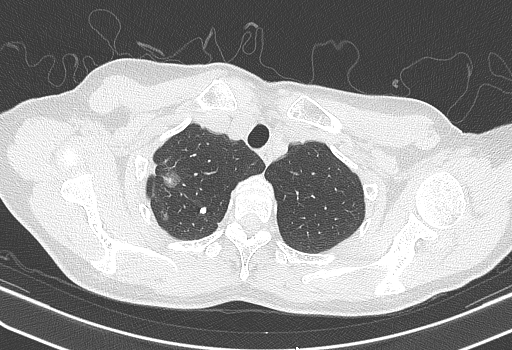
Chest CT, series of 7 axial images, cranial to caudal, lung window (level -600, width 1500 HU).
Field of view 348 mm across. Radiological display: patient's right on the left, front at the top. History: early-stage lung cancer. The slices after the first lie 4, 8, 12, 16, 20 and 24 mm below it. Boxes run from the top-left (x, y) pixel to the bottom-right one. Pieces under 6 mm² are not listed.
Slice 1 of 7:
This slice shows a nodule within the upper right lung, with aerated lung around it, about 1.6 x 1.4 cm. Its bounding box is (160, 169) to (180, 188).
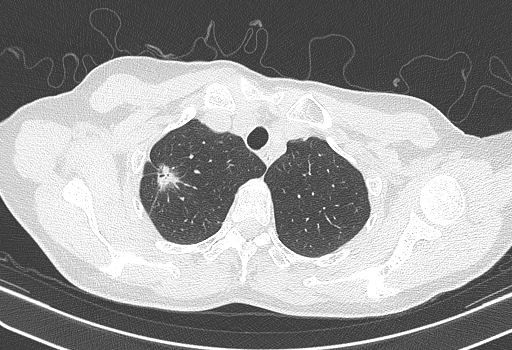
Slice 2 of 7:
The nodule measures about 22 by 20 mm here. Its bounding box is (156, 165) to (181, 191).
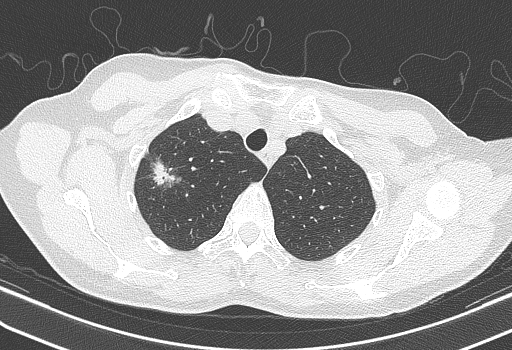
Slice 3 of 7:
The nodule measures about 26 by 20 mm here. Location on the image: (149, 157) to (181, 189).
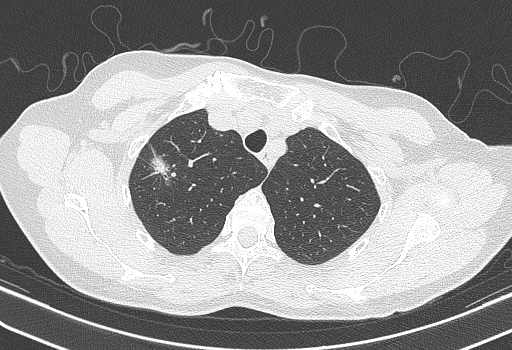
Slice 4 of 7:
The nodule measures about 26 x 19 mm here. It lies within (146, 152) to (180, 185).
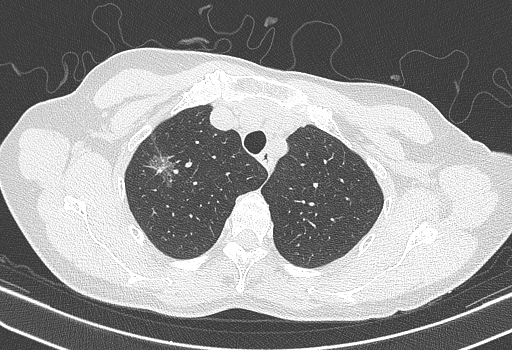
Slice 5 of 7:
At this level it is about 2.6 x 1.8 cm. Position: (147, 152) to (178, 185).
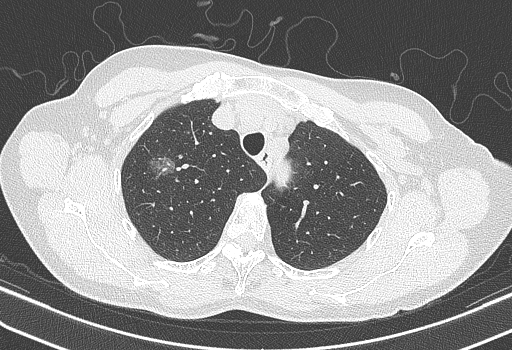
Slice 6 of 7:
It measures about 21 by 17 mm on this slice. Position: (149, 154) to (177, 176).
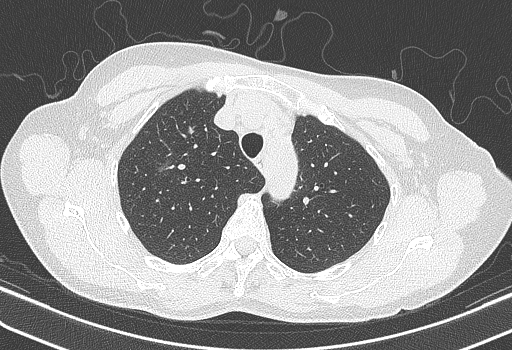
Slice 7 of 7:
At this level it is about 14 by 9 mm. The tumor is larger on the slices above. Position: (157, 159) to (177, 171).
Summary: Nodule measuring 2.6 x 1.9 cm on its widest slice and 30 mm from top to bottom, volume about 6.7 mL. This is the known early-stage lung cancer.